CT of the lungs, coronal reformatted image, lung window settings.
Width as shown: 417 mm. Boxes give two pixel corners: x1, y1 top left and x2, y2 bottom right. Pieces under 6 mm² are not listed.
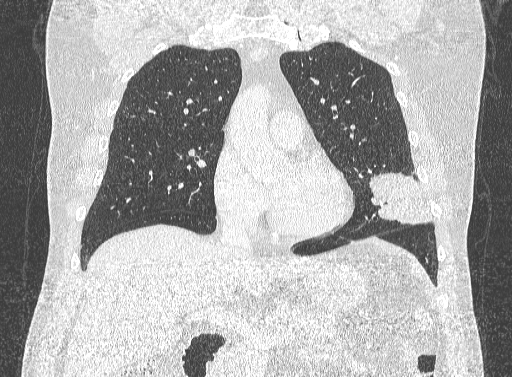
This plane shows a solid mass in the left lung, about 5.9 x 4.5 cm. Its bounding box is x1=369 y1=169 x2=430 y2=225. Primary lung cancer should be considered.